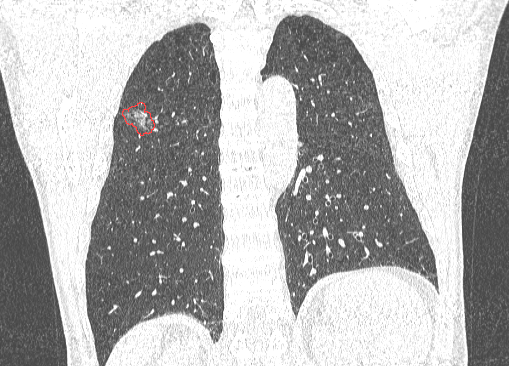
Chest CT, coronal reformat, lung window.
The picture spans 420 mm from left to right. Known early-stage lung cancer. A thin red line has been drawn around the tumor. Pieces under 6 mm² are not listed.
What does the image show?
There is a nodule in the right lung, surrounded by aerated lung, measuring about 28 by 21 mm on this plane. This is the known early-stage lung cancer.